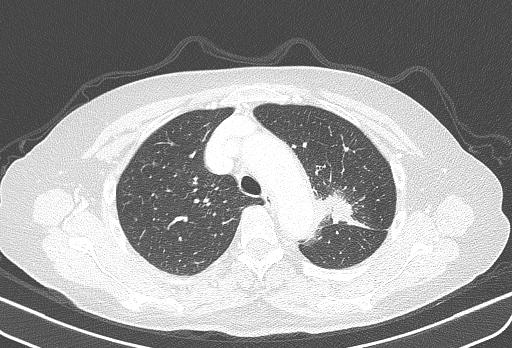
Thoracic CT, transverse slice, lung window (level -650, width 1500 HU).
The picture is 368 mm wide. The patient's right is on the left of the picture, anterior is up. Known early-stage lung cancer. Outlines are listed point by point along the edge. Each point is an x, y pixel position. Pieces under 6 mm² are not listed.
This slice shows a solid mass in the upper left lung, about 3.0 x 2.6 cm. Outline: 336,189 339,189 342,192 347,202 350,204 352,213 356,218 354,222 335,223 330,218 328,220 324,220 323,217 320,217 318,209 319,202 321,199 326,198 328,195 330,194 332,195. This is the known early-stage lung cancer.